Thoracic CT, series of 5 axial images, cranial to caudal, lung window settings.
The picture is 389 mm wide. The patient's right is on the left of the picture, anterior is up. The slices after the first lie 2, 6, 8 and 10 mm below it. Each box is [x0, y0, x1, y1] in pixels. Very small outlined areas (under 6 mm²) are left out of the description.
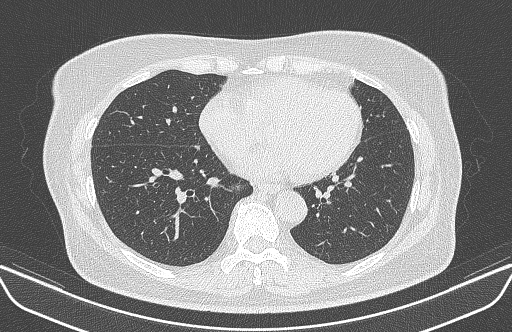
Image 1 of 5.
A nodule is seen within the right lung; it measures about 12 x 8 mm here. Location on the image: [230, 184, 245, 193].
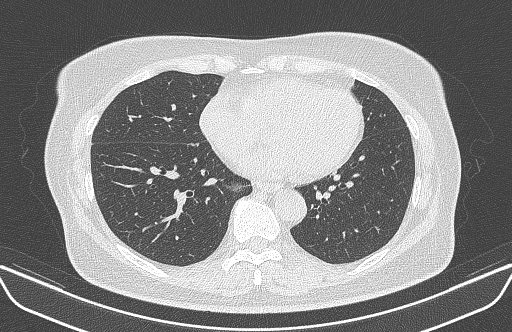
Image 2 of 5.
There is a nodule within the right lung, measuring about 18 by 10 mm on this slice.
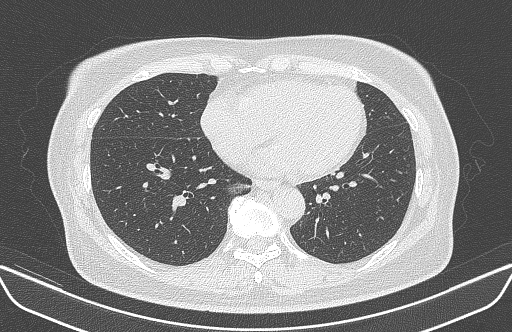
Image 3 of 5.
Nodule in the lower right lung, about 19 by 11 mm in this plane.
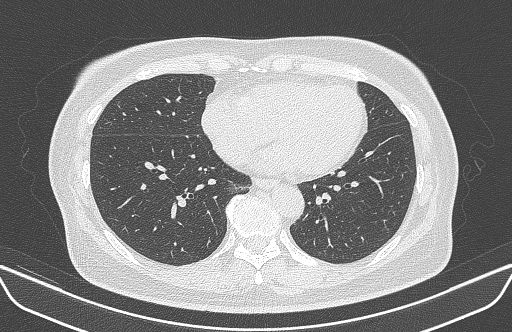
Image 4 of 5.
It measures about 18 by 9 mm on this slice.
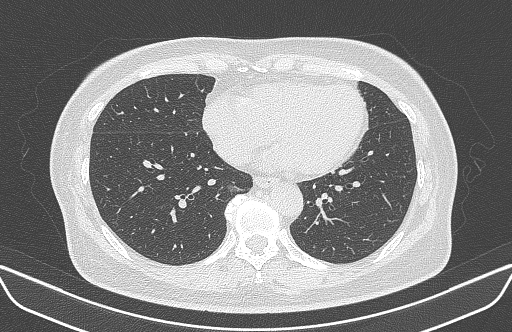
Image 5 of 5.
It measures about 14 by 8 mm on this slice. Location on the image: [229, 184, 246, 193].
IMPRESSION: The nodule measures 19 by 11 mm at its widest and spans 17 mm craniocaudally. Primary lung cancer should be considered.